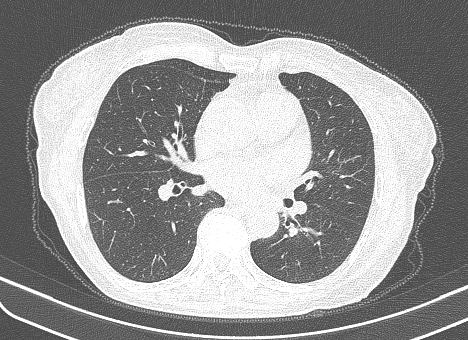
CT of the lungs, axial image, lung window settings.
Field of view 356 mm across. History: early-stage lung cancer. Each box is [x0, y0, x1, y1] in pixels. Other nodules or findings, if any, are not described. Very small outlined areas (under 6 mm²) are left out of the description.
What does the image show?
A nodule is seen within the mid left lung, with aerated lung around it; it measures about 5 x 5 mm here. The tumor is larger on the slices below.
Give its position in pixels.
Position: [333, 169, 338, 174].